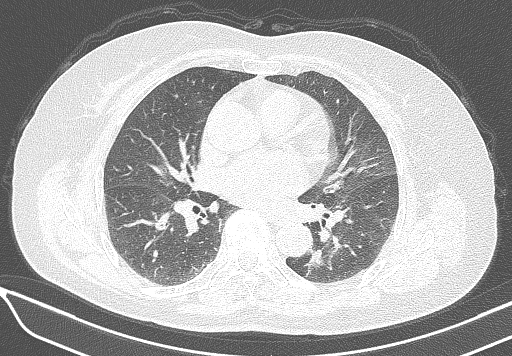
Thoracic CT, series of 4 axial images, cranial to caudal, lung window.
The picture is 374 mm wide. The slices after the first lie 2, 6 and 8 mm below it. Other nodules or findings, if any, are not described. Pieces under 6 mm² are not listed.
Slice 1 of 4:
This slice shows a solid nodule within the left lung, with aerated lung around it, toward the back, about 1.5 x 1.1 cm.
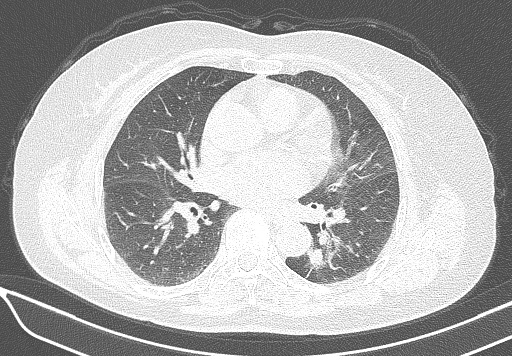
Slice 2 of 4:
A solid nodule is seen within the left lung, toward the back; it measures about 16 x 14 mm here.
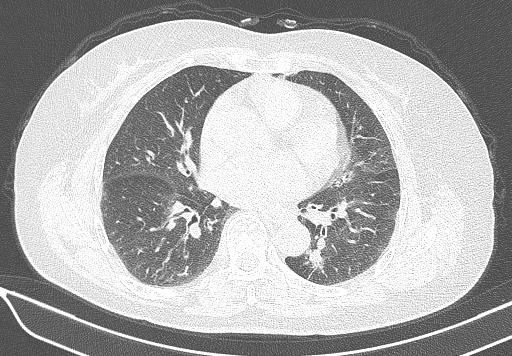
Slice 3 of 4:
At this level it is about 20 by 16 mm.
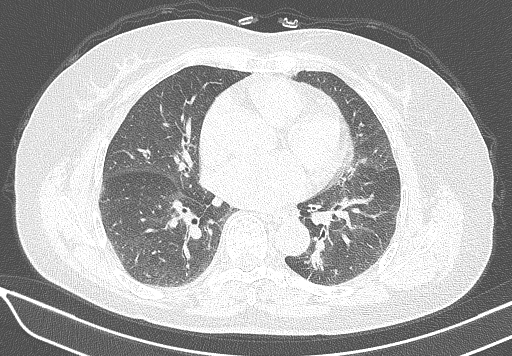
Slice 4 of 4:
Solid nodule within the left lung, with aerated lung around it, posteriorly, about 16 by 11 mm in this plane.
Conclusion: Solid nodule measuring 2.0 x 1.6 cm on its widest slice and 15 mm from top to bottom, volume about 1.8 mL. Primary lung cancer should be considered.